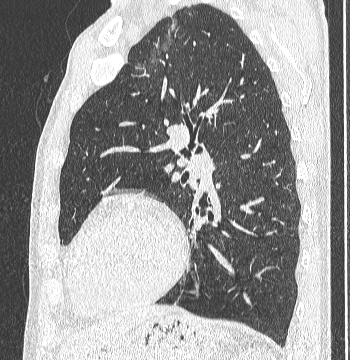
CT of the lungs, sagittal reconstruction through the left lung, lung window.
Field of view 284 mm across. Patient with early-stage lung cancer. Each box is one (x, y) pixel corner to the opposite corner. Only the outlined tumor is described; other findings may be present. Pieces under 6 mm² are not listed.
Two separate areas of tumor are outlined on this plane. The tumor lies in the upper left lung, surrounded by aerated lung. Part 1 measures about 14 x 7 mm. Part 2 measures about 10 by 6 mm. Only the margin of the tumor lies in this plane. Part 1. Location on the image: (162, 37) to (169, 51). Part 2. Its bounding box is (155, 48) to (161, 59).